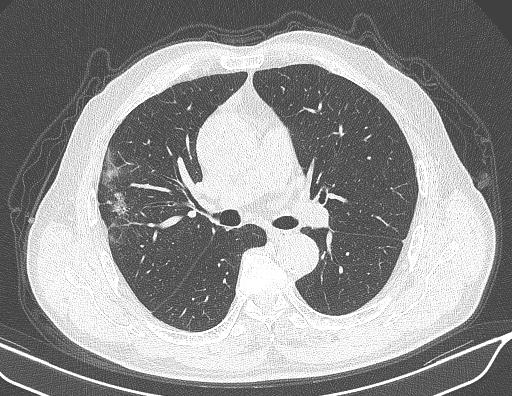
Thoracic CT, axial image, lung window settings.
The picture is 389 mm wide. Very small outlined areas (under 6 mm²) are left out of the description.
This slice shows a lesion within the mid right lung, with aerated lung around it, about 25 x 22 mm. Suspicious for primary lung cancer.